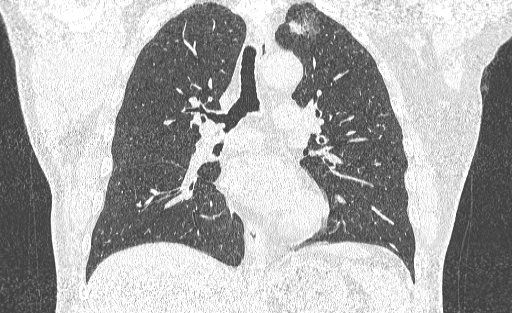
CT of the chest, coronal reconstruction, lung window.
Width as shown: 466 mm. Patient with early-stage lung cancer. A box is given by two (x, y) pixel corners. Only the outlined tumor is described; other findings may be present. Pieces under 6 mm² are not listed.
FINDINGS: Nodule in the upper left lung, about 35 by 29 mm in this plane. It lies within (289, 5)-(318, 41).
Impression: This is the known early-stage lung cancer.